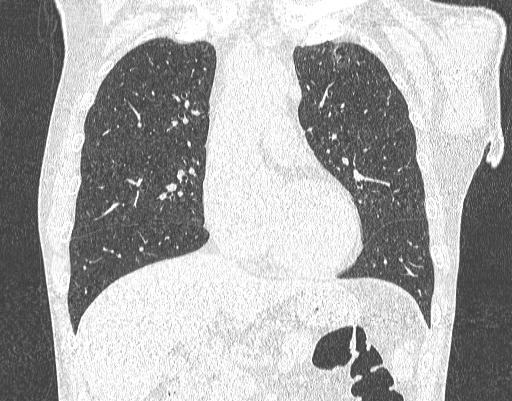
CT of the lungs, coronal reconstruction, lung window settings.
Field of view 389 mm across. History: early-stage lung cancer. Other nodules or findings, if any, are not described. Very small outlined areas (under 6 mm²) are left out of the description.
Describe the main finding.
Lesion in the upper left lung, about 26 x 21 mm in this plane. In keeping with the known early-stage lung cancer.